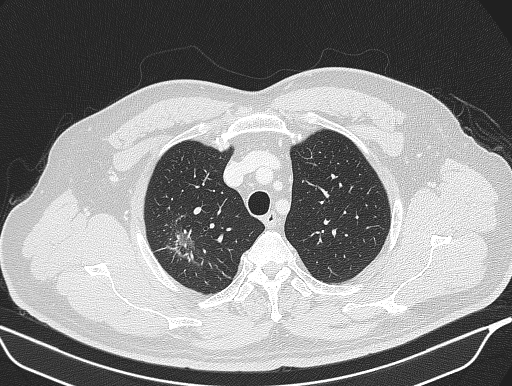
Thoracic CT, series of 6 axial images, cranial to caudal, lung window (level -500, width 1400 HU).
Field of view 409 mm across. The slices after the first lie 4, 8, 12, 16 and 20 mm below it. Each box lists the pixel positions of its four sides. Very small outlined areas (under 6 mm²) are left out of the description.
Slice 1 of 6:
A lesion is seen within the upper right lung, with aerated lung around it; it measures about 21 by 12 mm here. Position: left=175, top=231, right=198, bottom=247.
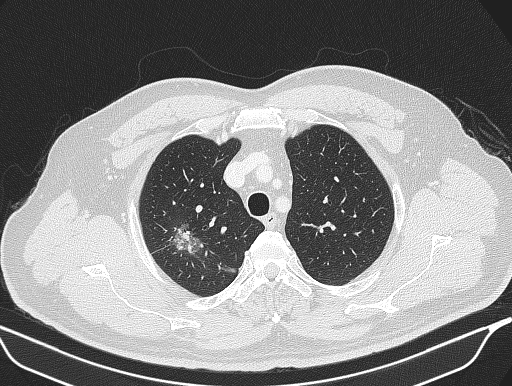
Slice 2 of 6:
The lesion measures about 27 by 20 mm here. Its bounding box is left=173, top=223, right=201, bottom=252.
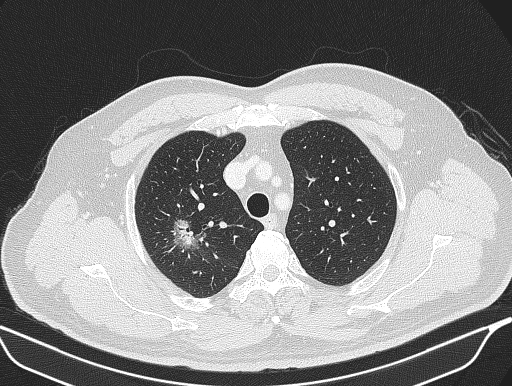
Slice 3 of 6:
At this level it is about 30 by 23 mm. It lies within left=170, top=219, right=201, bottom=250.
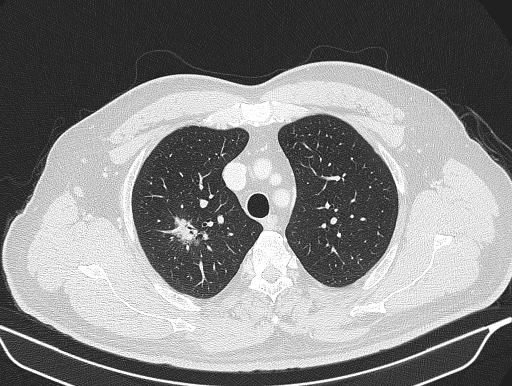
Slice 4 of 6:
The mass measures about 30 by 19 mm here. Location on the image: left=172, top=216, right=199, bottom=245.
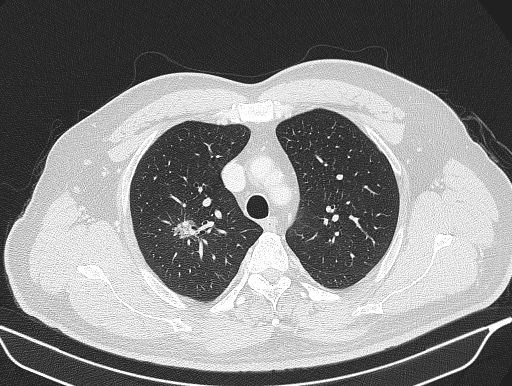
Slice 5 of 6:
At this level it is about 21 by 16 mm. Location on the image: left=172, top=220, right=197, bottom=237.
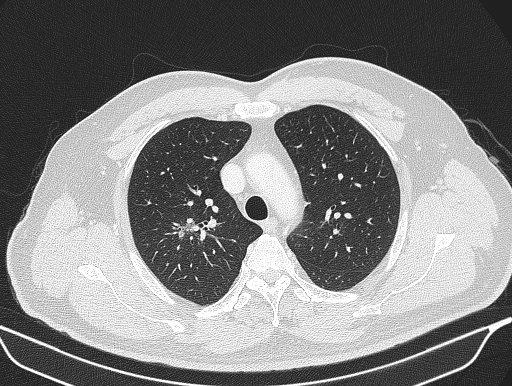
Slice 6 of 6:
It measures about 2.3 x 1.5 cm on this slice. Location on the image: left=173, top=220, right=200, bottom=237.
Impression: Mass measuring 30 by 23 mm on its widest slice and 27 mm from top to bottom, volume about 6.8 mL. Primary lung cancer should be considered.